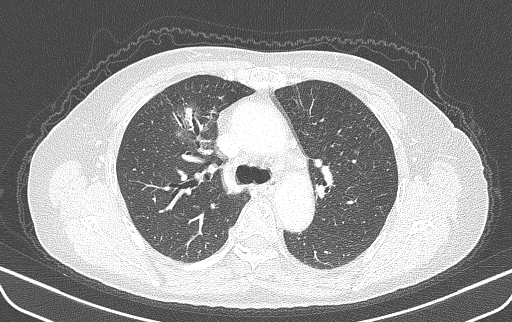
CT of the chest, axial slice, lung window.
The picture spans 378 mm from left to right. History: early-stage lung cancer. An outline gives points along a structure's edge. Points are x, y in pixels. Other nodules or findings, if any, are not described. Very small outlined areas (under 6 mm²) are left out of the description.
- Findings: The outlined tumor is cut in two separate parts on this slice. The tumor lies in the right lung, surrounded by aerated lung, toward the front. Part 1 measures about 16 x 10 mm. Part 2 measures about 10 by 6 mm. The tumor is larger on the slices above.
- Position: Part 1. Its edge follows (194, 110) (197, 112) (197, 116) (195, 118) (194, 124) (195, 129) (191, 131) (189, 129) (189, 126) (185, 125) (183, 121) (188, 118) (185, 115) (188, 112) (192, 112). Part 2. Its outline runs through (197, 133) (201, 135) (201, 143) (199, 145) (195, 143) (195, 135).